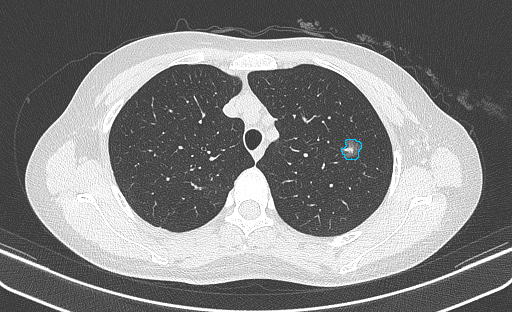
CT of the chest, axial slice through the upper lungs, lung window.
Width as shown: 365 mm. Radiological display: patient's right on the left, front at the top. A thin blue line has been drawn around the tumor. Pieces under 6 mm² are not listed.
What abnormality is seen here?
A nodule is seen within the upper left lung, with aerated lung around it; it measures about 15 x 14 mm here. Concerning for primary lung cancer.